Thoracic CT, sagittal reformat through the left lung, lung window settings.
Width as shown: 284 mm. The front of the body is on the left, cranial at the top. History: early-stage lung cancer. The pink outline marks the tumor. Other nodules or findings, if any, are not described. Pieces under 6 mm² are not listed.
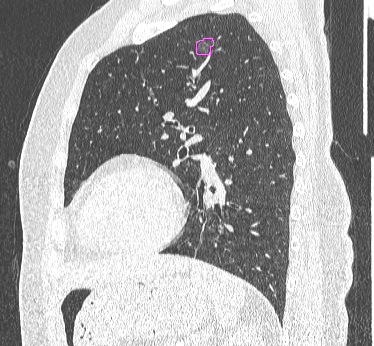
Description: Pure ground-glass nodule within the upper left lung, with aerated lung around it, about 15 x 13 mm in this plane.
Summary: In keeping with the known early-stage lung cancer.